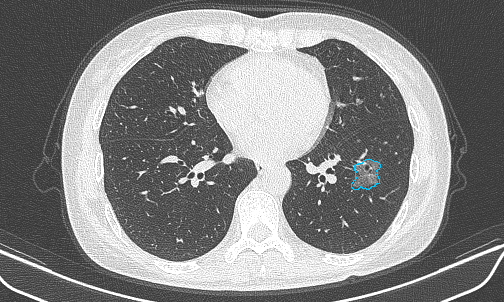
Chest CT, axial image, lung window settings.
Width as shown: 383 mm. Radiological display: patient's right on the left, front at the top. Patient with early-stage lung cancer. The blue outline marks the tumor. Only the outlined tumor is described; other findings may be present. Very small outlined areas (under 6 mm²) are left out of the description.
Description: There is a nodule within the left lung, with aerated lung around it, measuring about 27 by 22 mm on this slice.
Conclusion: In keeping with the known early-stage lung cancer.